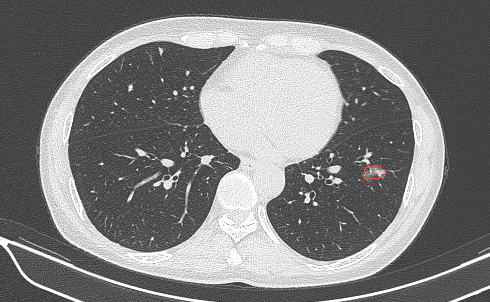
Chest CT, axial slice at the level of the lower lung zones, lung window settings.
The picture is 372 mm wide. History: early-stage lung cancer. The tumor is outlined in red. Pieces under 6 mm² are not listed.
{"findings": "A nodule is seen within the lower left lung, with aerated lung around it; it measures about 16 x 10 mm here.", "impression": "This is the known early-stage lung cancer."}